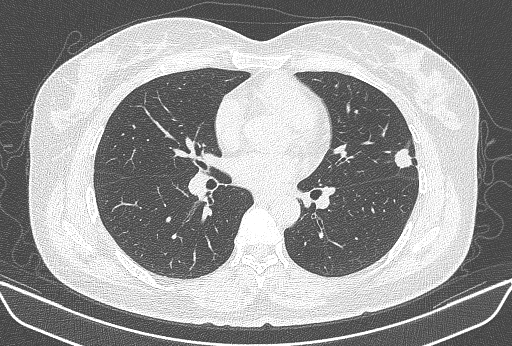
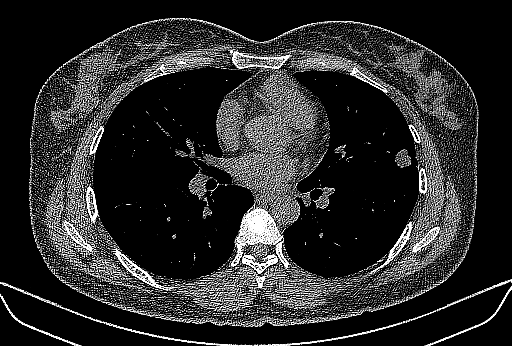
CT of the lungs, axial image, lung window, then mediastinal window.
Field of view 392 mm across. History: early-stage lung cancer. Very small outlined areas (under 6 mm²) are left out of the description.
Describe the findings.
A solid nodule is seen within the mid left lung, with aerated lung around it; it measures about 16 by 14 mm here. This is the known early-stage lung cancer.